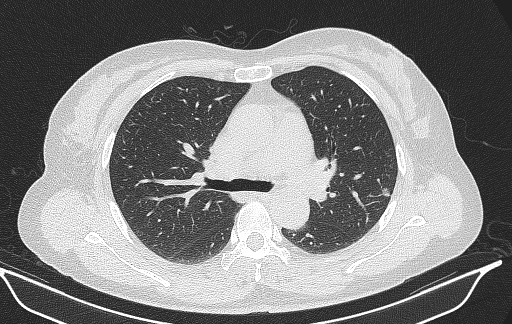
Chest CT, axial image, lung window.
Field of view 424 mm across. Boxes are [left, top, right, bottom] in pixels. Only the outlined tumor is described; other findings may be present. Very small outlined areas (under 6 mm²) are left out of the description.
{"findings": "A nodule is seen within the left lung; it measures about 10 x 9 mm here.", "position": "[380, 187, 389, 197].", "impression": "Suspicious for primary lung cancer."}